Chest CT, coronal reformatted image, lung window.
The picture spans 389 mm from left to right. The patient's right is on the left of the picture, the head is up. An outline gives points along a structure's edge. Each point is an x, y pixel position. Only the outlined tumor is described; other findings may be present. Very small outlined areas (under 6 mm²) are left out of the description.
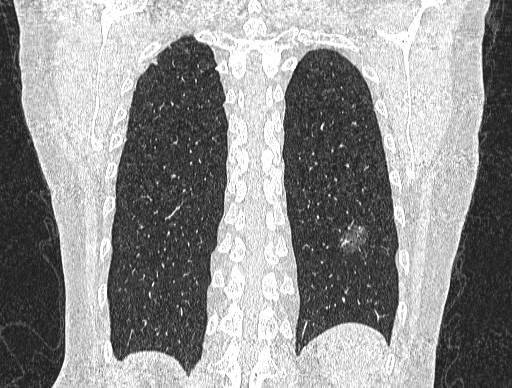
- Findings: This plane shows a nodule in the lower left lung, surrounded by aerated lung, about 28 by 23 mm.
- Position: 353,224 361,224 370,237 366,238 365,244 359,247 358,252 354,252 353,254 343,254 341,250 338,250 336,242 338,240 339,234 341,232 344,232 345,230 348,230 350,226 352,226.
- Impression: Suspicious for primary lung cancer.